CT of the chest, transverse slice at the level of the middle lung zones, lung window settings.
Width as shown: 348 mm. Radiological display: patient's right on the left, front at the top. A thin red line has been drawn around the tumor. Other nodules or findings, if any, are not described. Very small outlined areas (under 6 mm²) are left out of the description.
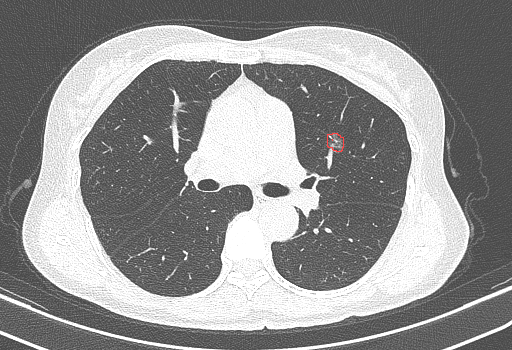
Description: This slice shows a nodule within the mid left lung, with aerated lung around it, about 14 x 11 mm.
Conclusion: Concerning for primary lung cancer.